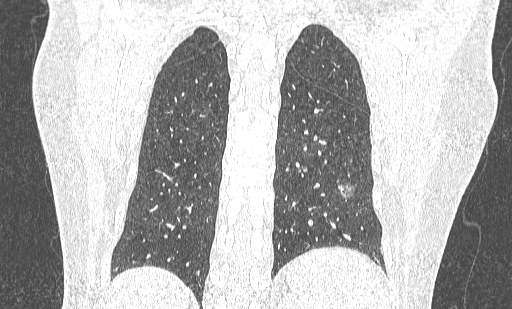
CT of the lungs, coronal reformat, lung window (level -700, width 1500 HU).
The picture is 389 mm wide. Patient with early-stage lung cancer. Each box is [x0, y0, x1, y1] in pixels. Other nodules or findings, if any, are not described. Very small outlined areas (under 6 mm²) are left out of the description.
This plane shows a nodule within the lower left lung, with aerated lung around it, about 14 by 14 mm. Position: [339, 183, 353, 196]. This is the known early-stage lung cancer.